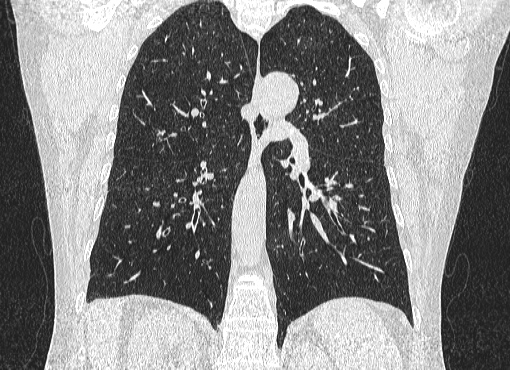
Chest CT, coronal reformatted image, lung window (level -500, width 1400 HU).
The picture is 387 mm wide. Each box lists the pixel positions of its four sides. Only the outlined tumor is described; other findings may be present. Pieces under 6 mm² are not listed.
- Findings: This plane shows a nodule within the mid right lung, with aerated lung around it, about 11 x 6 mm.
- Position: Its bounding box is left=155, top=129, right=163, bottom=142.
- Impression: Concerning for primary lung cancer.